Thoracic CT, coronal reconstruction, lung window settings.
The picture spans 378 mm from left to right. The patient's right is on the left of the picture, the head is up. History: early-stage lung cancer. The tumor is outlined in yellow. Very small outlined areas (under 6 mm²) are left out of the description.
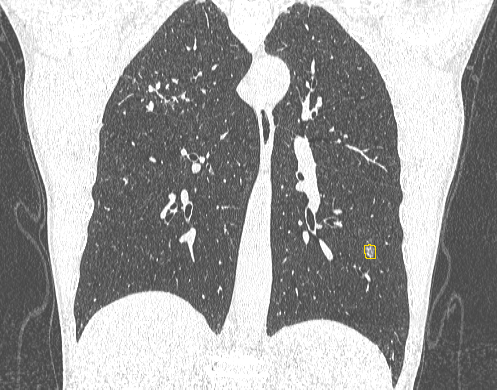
On this image: A nodule is seen in the lower left lung, surrounded by aerated lung; it measures about 12 by 10 mm here.
Conclusion: In keeping with the known early-stage lung cancer.